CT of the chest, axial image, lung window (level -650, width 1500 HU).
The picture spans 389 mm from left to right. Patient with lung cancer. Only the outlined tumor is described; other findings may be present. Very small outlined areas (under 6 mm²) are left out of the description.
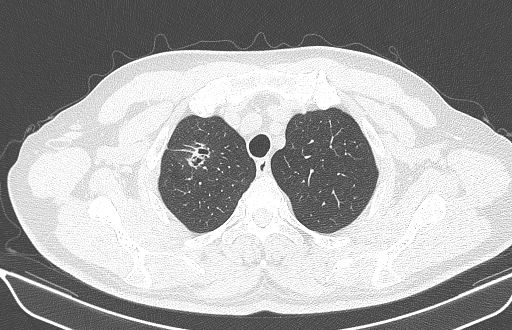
FINDINGS: A lesion is seen within the upper right lung, with aerated lung around it; it measures about 22 x 20 mm here.
Conclusion: In keeping with the known lung cancer.